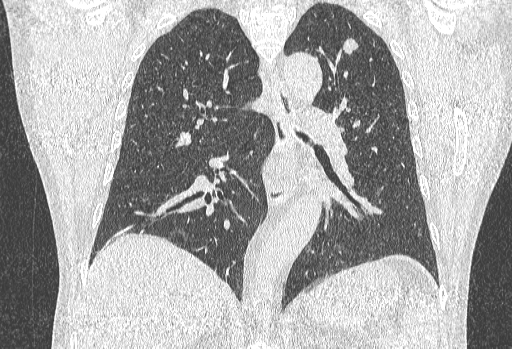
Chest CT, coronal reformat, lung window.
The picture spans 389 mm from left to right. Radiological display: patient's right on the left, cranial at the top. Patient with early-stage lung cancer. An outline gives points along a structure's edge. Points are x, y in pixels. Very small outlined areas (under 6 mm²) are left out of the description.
Findings: Solid nodule in the upper left lung, surrounded by aerated lung, about 1.6 x 1.3 cm in this plane. Its outline runs through (347, 38) (355, 38) (357, 44) (355, 52) (352, 56) (347, 56) (347, 54) (344, 52) (342, 48) (342, 42) (345, 42).
IMPRESSION: This is the known early-stage lung cancer.